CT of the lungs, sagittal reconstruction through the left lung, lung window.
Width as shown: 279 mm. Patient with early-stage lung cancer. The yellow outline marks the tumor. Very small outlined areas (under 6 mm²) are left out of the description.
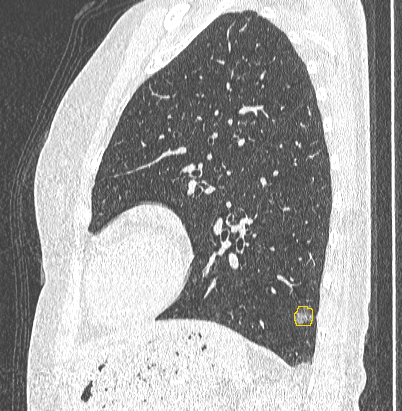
Nodule in the lower left lung, surrounded by aerated lung, toward the back, about 14 by 14 mm in this plane. This is the known early-stage lung cancer.